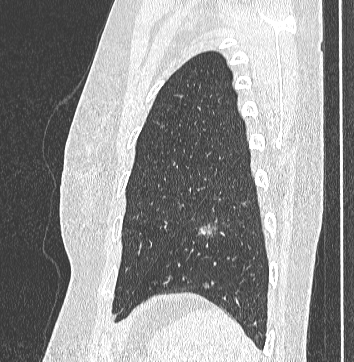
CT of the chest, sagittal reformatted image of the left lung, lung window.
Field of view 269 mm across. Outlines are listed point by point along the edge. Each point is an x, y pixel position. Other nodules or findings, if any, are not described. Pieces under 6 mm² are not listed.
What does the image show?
There is a nodule in the lower left lung, surrounded by aerated lung, measuring about 14 by 13 mm on this plane. Suspicious for primary lung cancer.
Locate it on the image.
Its outline runs through 203,224 213,224 214,236 205,237 202,235 202,233 199,231 199,228.